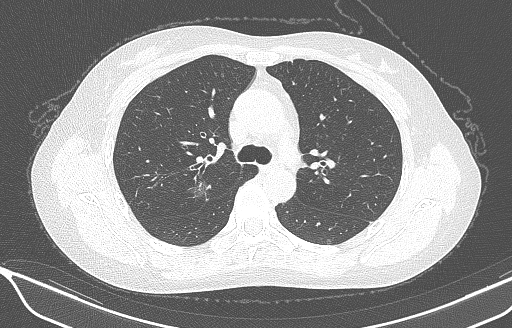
Chest CT, axial slice, lung window settings.
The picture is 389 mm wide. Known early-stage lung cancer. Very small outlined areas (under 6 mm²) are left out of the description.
Findings: A nodule is seen within the right lung, toward the back; it measures about 18 by 14 mm here.
Summary: In keeping with the known early-stage lung cancer.